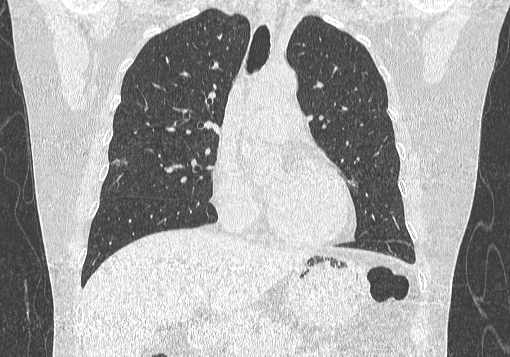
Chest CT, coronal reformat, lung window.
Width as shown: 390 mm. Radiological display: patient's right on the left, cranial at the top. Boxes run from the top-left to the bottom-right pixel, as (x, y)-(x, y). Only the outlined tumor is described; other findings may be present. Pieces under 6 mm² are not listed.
On this image: This plane shows a nodule in the mid right lung, surrounded by aerated lung, about 16 x 10 mm. Position: (110, 157)-(130, 169).
Summary: Suspicious for primary lung cancer.